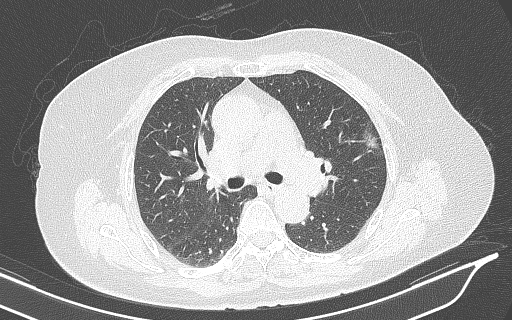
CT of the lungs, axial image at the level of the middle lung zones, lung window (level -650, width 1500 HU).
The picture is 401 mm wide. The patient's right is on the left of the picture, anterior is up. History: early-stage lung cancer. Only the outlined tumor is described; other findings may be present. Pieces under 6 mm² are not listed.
- Findings: This slice shows a nodule within the mid left lung, about 1.6 x 1.3 cm.
- Impression: This is the known early-stage lung cancer.